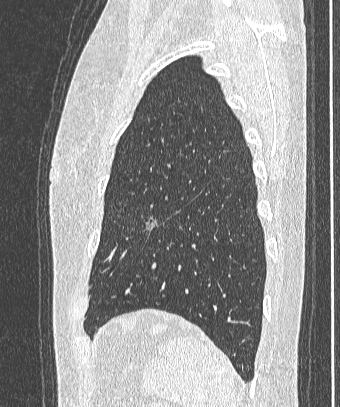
Thoracic CT, sagittal reconstruction of the left lung, lung window (level -600, width 1600 HU).
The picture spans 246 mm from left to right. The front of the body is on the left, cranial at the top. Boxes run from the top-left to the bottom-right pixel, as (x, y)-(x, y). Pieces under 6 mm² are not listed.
Nodule within the left lung, with aerated lung around it, about 12 x 8 mm in this plane. Location on the image: (147, 217)-(156, 232). Primary lung cancer should be considered.